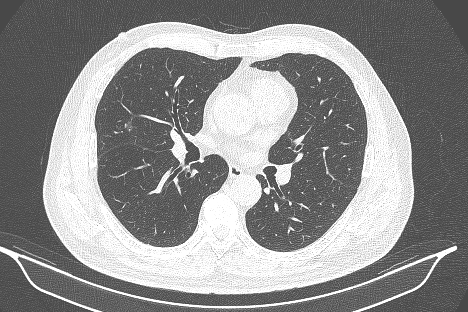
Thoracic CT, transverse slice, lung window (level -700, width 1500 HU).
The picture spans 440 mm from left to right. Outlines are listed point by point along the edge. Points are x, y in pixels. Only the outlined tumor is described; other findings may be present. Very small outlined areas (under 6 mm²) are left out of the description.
{"findings": "This slice shows a pure ground-glass nodule in the mid right lung, surrounded by aerated lung, about 11 x 10 mm.", "position": "128,122 133,122 134,123 134,130 133,131 130,132 127,131 126,128.", "impression": "Suspicious for primary lung cancer."}